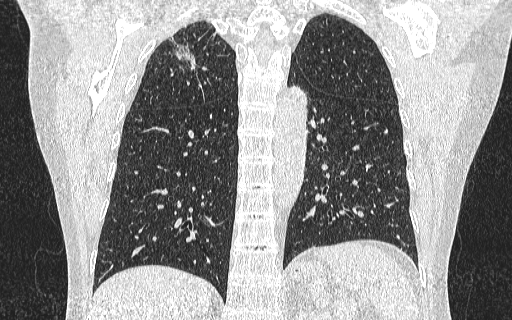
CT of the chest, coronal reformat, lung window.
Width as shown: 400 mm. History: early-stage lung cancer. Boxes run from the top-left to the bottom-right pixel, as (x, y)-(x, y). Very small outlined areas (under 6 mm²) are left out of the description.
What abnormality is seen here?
This plane shows a lesion in the upper right lung, surrounded by aerated lung, about 27 x 16 mm. In keeping with the known early-stage lung cancer.
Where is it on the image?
It lies within (172, 42)-(196, 69).